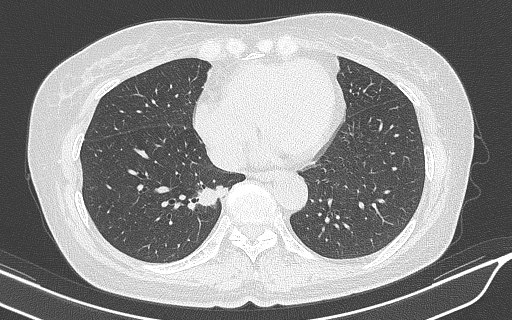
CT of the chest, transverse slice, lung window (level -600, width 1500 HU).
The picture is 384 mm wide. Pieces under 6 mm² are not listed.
{"findings": "There is a solid nodule in the lower right lung, measuring about 25 by 16 mm on this slice.", "impression": "Concerning for primary lung cancer."}